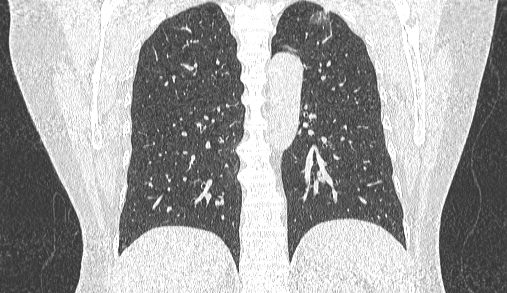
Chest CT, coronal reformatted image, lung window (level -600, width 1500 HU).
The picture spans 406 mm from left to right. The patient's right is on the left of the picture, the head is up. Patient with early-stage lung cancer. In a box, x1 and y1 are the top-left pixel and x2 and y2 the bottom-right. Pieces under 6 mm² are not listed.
There is a nodule within the upper left lung, measuring about 19 by 16 mm on this plane. Position: x1=310 y1=9 x2=330 y2=26. In keeping with the known early-stage lung cancer.